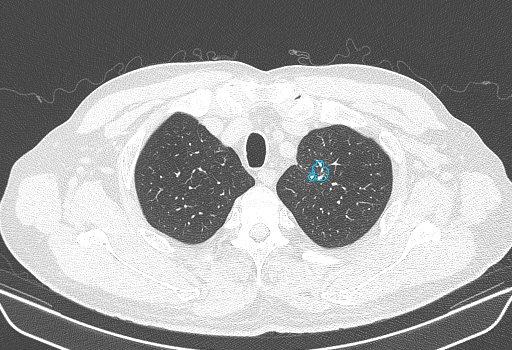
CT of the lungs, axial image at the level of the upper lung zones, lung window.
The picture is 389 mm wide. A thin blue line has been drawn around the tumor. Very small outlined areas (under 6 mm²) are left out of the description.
The outlined tumor is cut in two separate parts on this slice. The tumor lies within the upper left lung, with aerated lung around it. Part 1 measures about 1.5 x 1.2 cm. Part 2 measures about 5 x 5 mm. This slice lies near the lower end of the tumor.